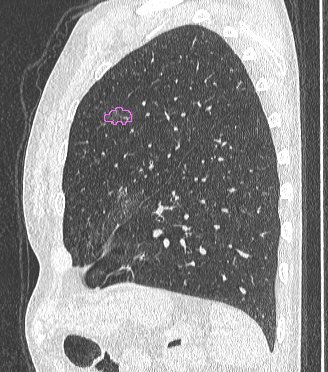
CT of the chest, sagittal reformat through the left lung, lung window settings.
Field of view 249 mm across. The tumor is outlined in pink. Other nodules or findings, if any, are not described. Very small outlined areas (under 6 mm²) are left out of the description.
This plane shows a nodule in the left lung, surrounded by aerated lung, toward the front, about 20 x 13 mm. Primary lung cancer should be considered.